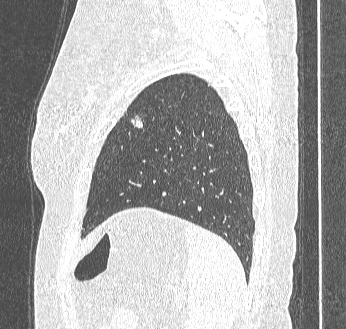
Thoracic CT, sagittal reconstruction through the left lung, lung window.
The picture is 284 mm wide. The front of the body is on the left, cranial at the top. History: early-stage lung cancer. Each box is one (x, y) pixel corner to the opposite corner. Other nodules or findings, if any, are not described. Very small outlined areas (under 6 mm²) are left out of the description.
On this image: This plane shows a nodule in the mid left lung, surrounded by aerated lung, toward the front, about 12 x 10 mm. It lies within (131, 117) to (143, 128).
Conclusion: In keeping with the known early-stage lung cancer.